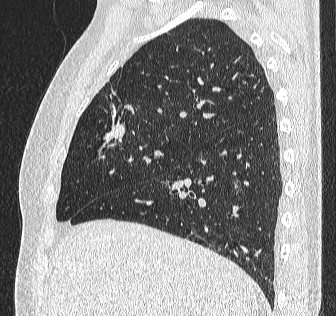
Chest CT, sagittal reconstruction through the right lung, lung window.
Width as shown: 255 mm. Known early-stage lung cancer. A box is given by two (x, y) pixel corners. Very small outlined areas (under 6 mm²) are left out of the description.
This plane shows a nodule in the lower right lung, surrounded by aerated lung, posteriorly, about 14 by 10 mm. Its bounding box is (229, 175)-(242, 192). This is the known early-stage lung cancer.